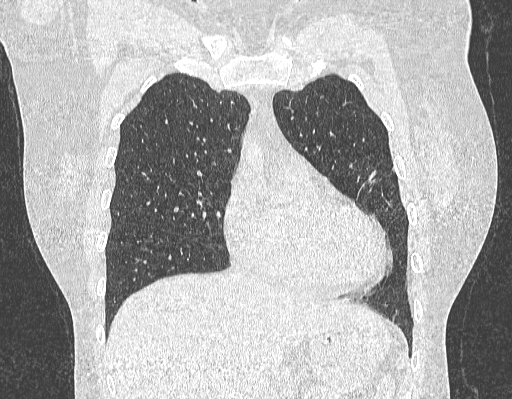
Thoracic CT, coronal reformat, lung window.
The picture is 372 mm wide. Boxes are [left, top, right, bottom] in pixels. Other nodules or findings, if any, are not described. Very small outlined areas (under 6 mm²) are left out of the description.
Description: This plane shows a lesion within the mid left lung, with aerated lung around it, about 9 by 7 mm. This plane passes near the tumor's edge. Position: [370, 171, 377, 181].